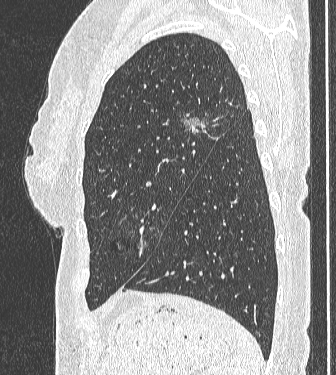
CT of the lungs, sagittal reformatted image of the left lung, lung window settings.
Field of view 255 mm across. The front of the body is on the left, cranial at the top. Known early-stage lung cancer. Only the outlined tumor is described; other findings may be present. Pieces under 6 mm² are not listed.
There is a nodule within the left lung, with aerated lung around it, measuring about 1.8 x 1.5 cm on this plane. In keeping with the known early-stage lung cancer.